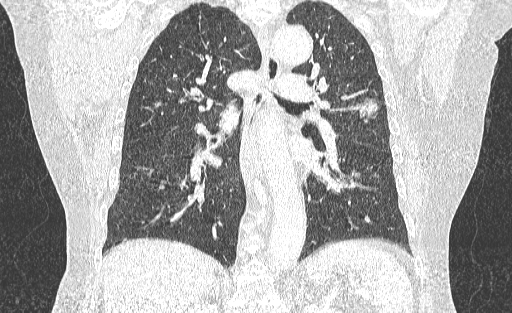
CT of the lungs, coronal reformat, lung window.
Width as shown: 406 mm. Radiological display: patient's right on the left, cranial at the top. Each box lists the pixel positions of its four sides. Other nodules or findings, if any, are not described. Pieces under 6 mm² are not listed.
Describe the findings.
There is a nodule in the mid left lung, surrounded by aerated lung, measuring about 23 by 19 mm on this plane. Suspicious for primary lung cancer.
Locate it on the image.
Position: left=356, top=97, right=379, bottom=121.